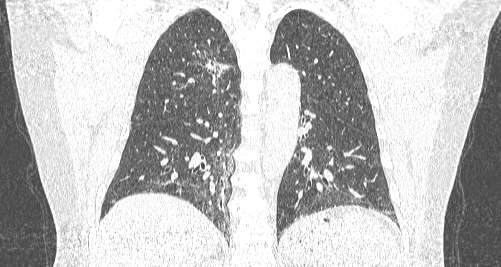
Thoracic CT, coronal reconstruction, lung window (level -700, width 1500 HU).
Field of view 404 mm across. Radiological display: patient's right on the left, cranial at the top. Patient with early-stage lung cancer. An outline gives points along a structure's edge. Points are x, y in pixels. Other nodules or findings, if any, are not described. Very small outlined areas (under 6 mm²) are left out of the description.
{"findings": "There is a lesion in the upper right lung, measuring about 2.1 x 1.0 cm on this plane. This plane passes near the tumor's edge.", "position": "Its outline runs through 211,61 212,61 213,66 216,62 218,62 219,68 226,67 228,68 228,71 226,72 217,71 214,70 213,68 211,70 208,70 207,66 204,65 204,63 206,63 207,66 208,64 211,63."}